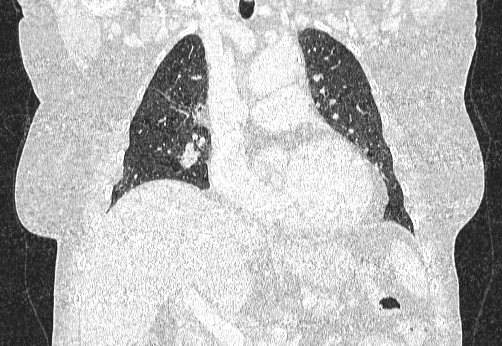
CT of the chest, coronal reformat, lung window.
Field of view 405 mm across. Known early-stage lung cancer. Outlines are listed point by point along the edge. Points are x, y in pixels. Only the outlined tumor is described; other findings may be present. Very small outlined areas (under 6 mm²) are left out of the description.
There is a solid nodule in the lower right lung, surrounded by aerated lung, measuring about 22 x 16 mm on this plane. Outline: 189,146 196,146 200,150 200,153 198,155 198,159 196,160 194,166 190,166 189,169 183,169 178,164 178,161 181,158 182,150 188,148. This is the known early-stage lung cancer.